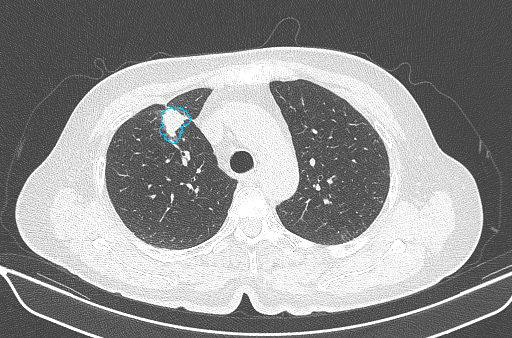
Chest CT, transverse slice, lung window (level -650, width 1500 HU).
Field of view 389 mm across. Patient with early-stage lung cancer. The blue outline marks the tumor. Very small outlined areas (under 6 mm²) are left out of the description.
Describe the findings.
This slice shows a solid nodule within the upper right lung, with aerated lung around it, anteriorly, about 27 by 22 mm. This is the known early-stage lung cancer.